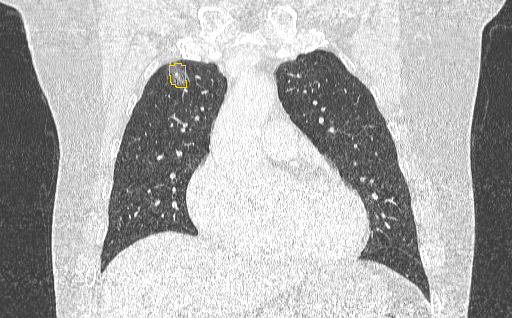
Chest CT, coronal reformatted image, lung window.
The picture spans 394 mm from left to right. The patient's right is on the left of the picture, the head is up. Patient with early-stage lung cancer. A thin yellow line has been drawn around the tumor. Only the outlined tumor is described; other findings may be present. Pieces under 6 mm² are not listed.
- Findings: Nodule in the upper right lung, surrounded by aerated lung, about 20 by 16 mm in this plane.
- Impression: This is the known early-stage lung cancer.